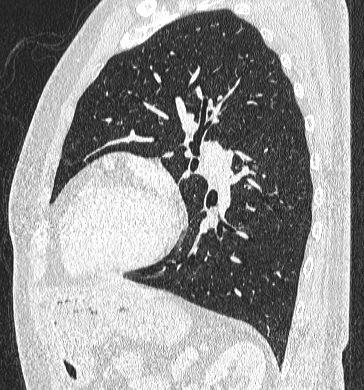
CT of the chest, sagittal reconstruction through the left lung, lung window settings.
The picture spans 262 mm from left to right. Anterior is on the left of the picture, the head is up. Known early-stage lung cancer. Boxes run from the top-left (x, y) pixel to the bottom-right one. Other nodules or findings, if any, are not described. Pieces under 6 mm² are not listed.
FINDINGS: There is a nodule in the mid left lung, toward the back, measuring about 11 by 9 mm on this plane. Only the margin of the tumor lies in this plane. Its bounding box is (243, 164) to (256, 173).